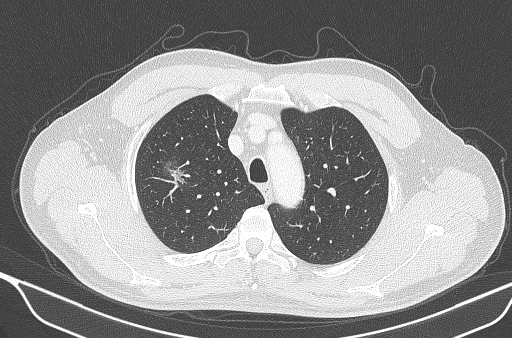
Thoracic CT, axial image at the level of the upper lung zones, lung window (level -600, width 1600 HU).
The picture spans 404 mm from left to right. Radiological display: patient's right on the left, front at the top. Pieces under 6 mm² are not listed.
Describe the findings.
This slice shows a nodule within the upper right lung, with aerated lung around it, about 23 x 16 mm. Concerning for primary lung cancer.